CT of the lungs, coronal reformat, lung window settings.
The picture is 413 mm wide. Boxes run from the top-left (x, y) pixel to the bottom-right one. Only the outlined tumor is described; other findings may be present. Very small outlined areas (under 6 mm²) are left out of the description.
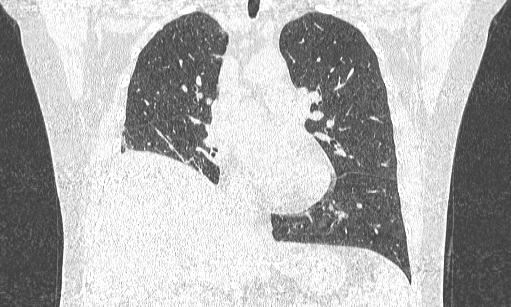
On this image: This plane shows a nodule in the upper right lung, surrounded by aerated lung, about 8 by 4 mm. Location on the image: (213, 51) to (217, 60).
Summary: Primary lung cancer should be considered.